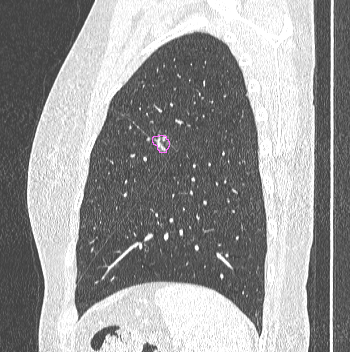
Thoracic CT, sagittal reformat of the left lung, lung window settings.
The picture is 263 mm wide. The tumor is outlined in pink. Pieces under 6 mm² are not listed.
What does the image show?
This plane shows a nodule in the mid left lung, surrounded by aerated lung, about 14 x 10 mm. Suspicious for primary lung cancer.